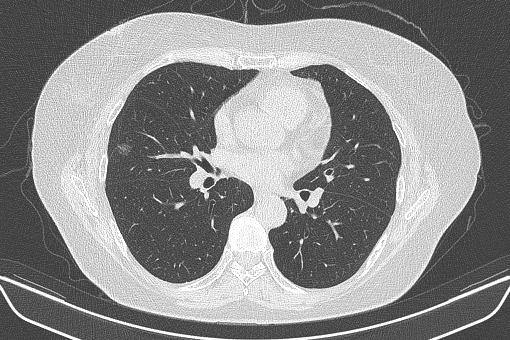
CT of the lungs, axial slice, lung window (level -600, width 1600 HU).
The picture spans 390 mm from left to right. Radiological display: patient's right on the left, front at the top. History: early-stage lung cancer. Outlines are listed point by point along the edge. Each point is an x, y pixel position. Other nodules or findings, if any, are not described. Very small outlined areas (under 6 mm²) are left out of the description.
{"findings": "This slice shows a nodule within the mid right lung, with aerated lung around it, about 16 x 14 mm.", "position": "Its edge follows 126,138 129,140 127,146 131,147 132,151 130,153 119,153 118,155 117,153 115,153 116,151 114,148 116,146 118,147 121,146.", "impression": "This is the known early-stage lung cancer."}